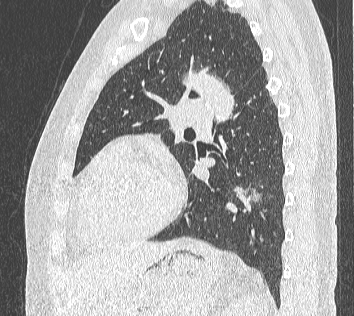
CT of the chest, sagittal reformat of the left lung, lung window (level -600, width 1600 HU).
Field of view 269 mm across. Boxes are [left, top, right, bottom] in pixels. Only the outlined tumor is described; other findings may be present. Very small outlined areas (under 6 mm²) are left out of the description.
Nodule in the lower left lung, surrounded by aerated lung, toward the back, about 24 x 16 mm in this plane. Its bounding box is [234, 184, 262, 203]. Suspicious for primary lung cancer.